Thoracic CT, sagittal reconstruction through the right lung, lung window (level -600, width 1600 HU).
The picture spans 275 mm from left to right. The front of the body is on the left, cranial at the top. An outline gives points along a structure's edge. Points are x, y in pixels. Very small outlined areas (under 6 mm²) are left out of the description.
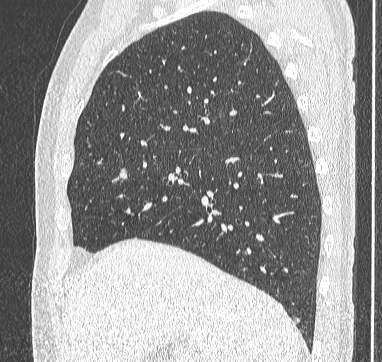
{"findings": "Nodule in the mid right lung, surrounded by aerated lung, anteriorly, about 10 x 9 mm in this plane. Only the margin of the tumor lies in this plane.", "position": "Its outline runs through 121,167 125,167 125,172 127,174 127,177 117,177 117,174 121,171."}